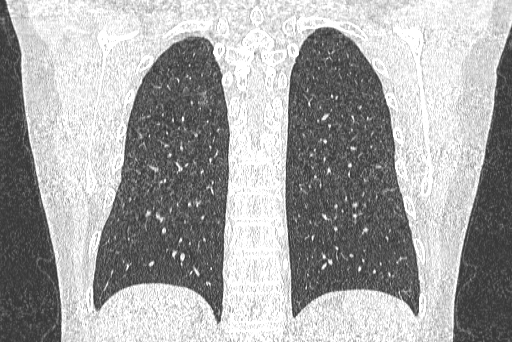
CT of the lungs, coronal reformat, lung window settings.
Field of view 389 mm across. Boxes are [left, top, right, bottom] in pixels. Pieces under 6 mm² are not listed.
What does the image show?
Two separate areas of tumor are outlined on this plane. The tumor lies within the right lung, with aerated lung around it. Part 1 measures about 5 by 3 mm. Part 2 measures about 5 by 3 mm. Only the margin of the tumor lies in this plane.
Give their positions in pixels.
Part 1. Its bounding box is [201, 101, 204, 107]. Part 2. It lies within [206, 96, 209, 102].